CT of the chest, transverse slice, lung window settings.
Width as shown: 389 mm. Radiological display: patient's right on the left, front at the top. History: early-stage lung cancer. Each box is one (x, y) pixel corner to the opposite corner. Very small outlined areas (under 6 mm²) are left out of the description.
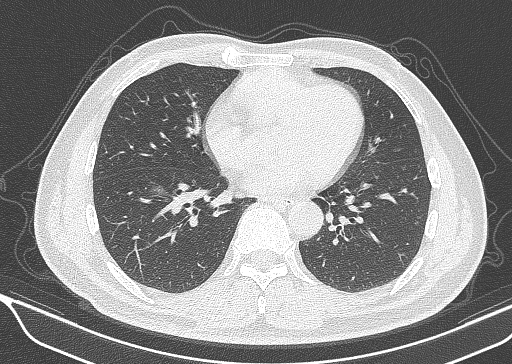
There is a nodule within the right lung, with aerated lung around it, measuring about 1.4 x 1.0 cm on this slice. It lies within (148, 185) to (165, 198). This is the known early-stage lung cancer.